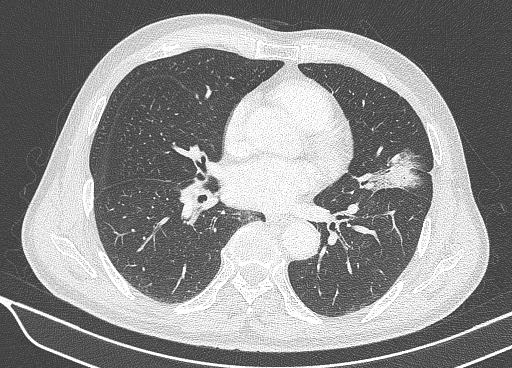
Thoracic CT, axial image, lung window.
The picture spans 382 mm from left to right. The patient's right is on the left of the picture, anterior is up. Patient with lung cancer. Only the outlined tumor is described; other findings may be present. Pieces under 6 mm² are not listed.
{"findings": "There is a mass within the left lung, with aerated lung around it, measuring about 4.6 x 3.1 cm on this slice.", "impression": "In keeping with the known lung cancer."}